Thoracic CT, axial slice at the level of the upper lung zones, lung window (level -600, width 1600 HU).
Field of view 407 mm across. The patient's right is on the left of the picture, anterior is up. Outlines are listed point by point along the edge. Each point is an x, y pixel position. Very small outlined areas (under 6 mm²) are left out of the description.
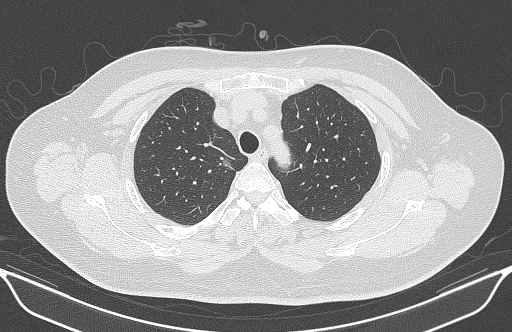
This slice shows a nodule in the upper right lung, about 10 by 9 mm. Its outline runs through 223,157 225,158 227,157 230,159 232,161 232,164 230,166 225,167 223,165 224,163 221,160. Primary lung cancer should be considered.